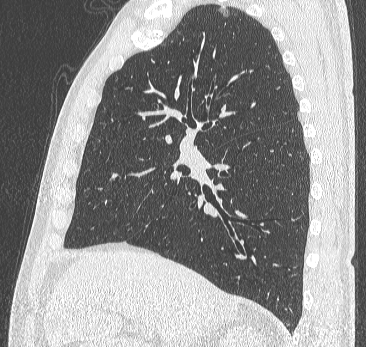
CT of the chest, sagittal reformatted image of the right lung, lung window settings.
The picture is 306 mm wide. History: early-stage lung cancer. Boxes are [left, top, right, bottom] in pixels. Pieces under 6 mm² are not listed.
On this image: There is a nodule in the upper right lung, measuring about 12 x 11 mm on this plane. It lies within [217, 5, 230, 17].
IMPRESSION: In keeping with the known early-stage lung cancer.